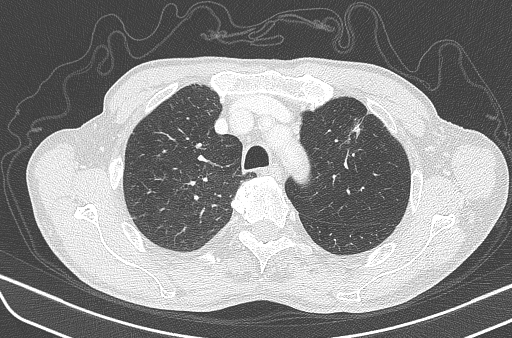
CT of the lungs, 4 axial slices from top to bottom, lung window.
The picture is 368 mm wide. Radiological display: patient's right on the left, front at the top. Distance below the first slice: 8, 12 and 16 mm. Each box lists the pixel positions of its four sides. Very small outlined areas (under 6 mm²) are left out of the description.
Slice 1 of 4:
Nodule within the upper left lung, with aerated lung around it, toward the front, about 9 by 8 mm in this plane. The tumor is larger on the slices below. Location on the image: left=351, top=124, right=360, bottom=135.
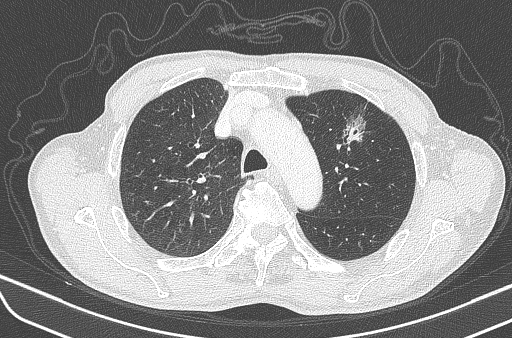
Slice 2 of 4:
At this level it is about 25 x 17 mm.
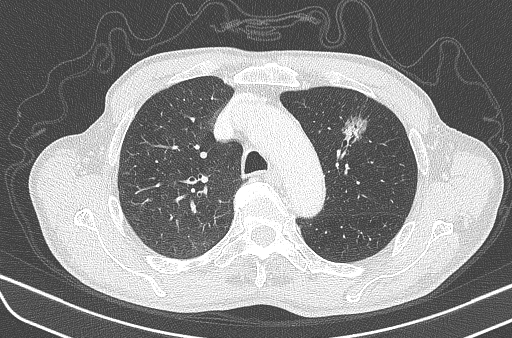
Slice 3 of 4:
There is a nodule in the left lung, surrounded by aerated lung, toward the front, measuring about 2.1 x 1.8 cm on this slice.
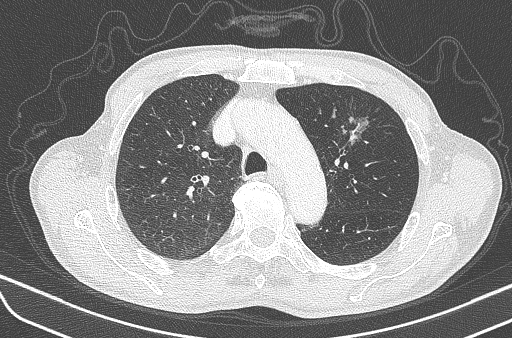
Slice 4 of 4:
It measures about 22 x 17 mm on this slice.
IMPRESSION: The nodule measures 25 x 17 mm at its widest and spans 25 mm craniocaudally. Suspicious for primary lung cancer.